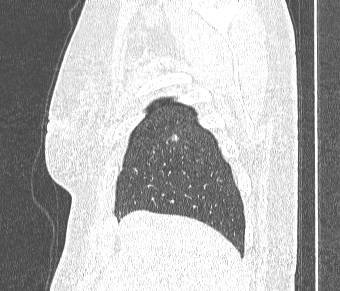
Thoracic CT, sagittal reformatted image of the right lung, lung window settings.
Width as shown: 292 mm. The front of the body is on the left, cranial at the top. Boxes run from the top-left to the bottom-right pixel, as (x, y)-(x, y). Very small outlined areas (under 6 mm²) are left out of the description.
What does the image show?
This plane shows a nodule in the mid right lung, surrounded by aerated lung, about 8 by 6 mm. Primary lung cancer should be considered.
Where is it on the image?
It lies within (171, 135)-(178, 140).